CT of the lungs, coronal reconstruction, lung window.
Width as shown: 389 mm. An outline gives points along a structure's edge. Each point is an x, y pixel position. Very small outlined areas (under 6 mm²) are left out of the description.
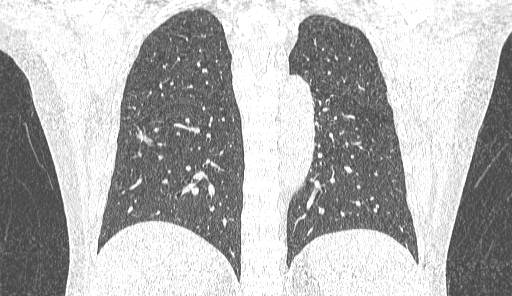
FINDINGS: A nodule is seen within the mid right lung, with aerated lung around it; it measures about 1.7 x 1.1 cm here. Its edge follows 139,130 148,130 149,136 152,138 150,149 148,148 146,144 140,144 137,139.
Conclusion: Suspicious for primary lung cancer.